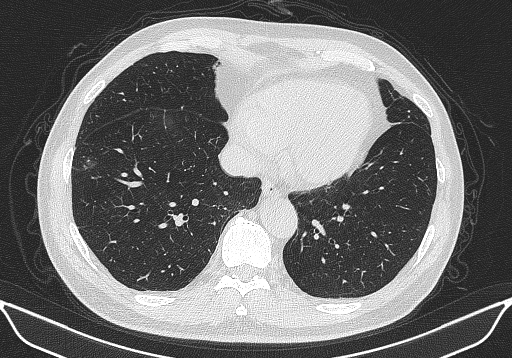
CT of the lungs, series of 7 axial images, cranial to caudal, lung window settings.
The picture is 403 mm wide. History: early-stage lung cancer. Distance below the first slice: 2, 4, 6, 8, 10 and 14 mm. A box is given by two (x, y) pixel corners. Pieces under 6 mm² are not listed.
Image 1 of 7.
Nodule within the lower right lung, with aerated lung around it, about 1.3 x 1.2 cm in this plane. It lies within (83, 156)-(97, 170).
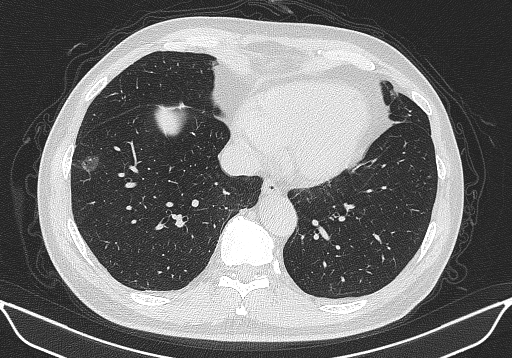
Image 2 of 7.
At this level it is about 1.5 x 1.4 cm. It lies within (82, 155)-(98, 171).
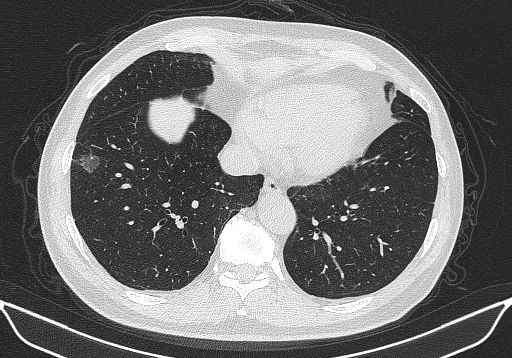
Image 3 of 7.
At this level it is about 1.8 x 1.4 cm.
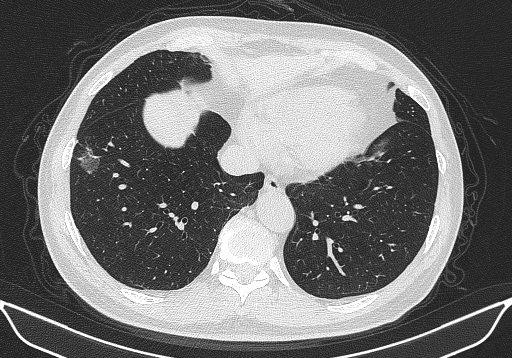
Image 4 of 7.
The nodule measures about 23 by 16 mm here.
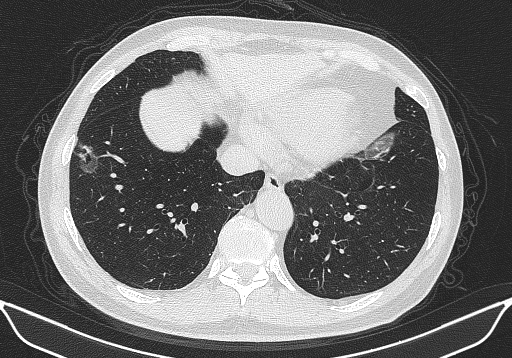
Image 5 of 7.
The nodule measures about 24 by 18 mm here.
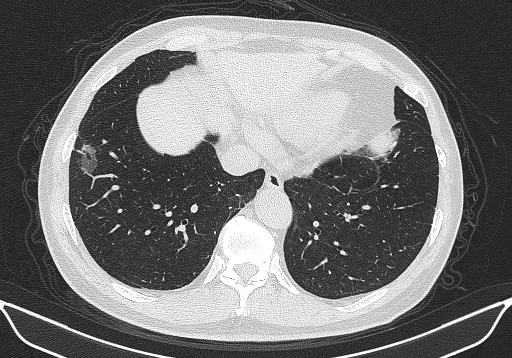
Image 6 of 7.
At this level it is about 23 by 17 mm.
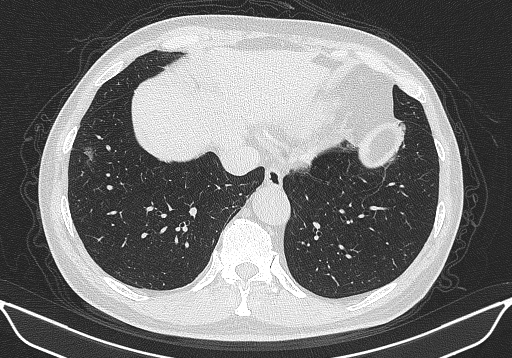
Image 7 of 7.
It measures about 18 by 12 mm on this slice.
IMPRESSION: Nodule measuring 24 x 18 mm on its widest slice and 16 mm from top to bottom, volume about 3.1 mL. In keeping with the known early-stage lung cancer.